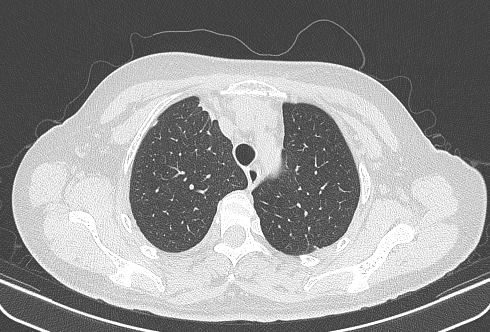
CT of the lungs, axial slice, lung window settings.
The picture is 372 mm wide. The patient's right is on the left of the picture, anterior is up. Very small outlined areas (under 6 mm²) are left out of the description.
A solid nodule is seen in the upper right lung, anteriorly; it measures about 22 x 12 mm here. Suspicious for primary lung cancer.